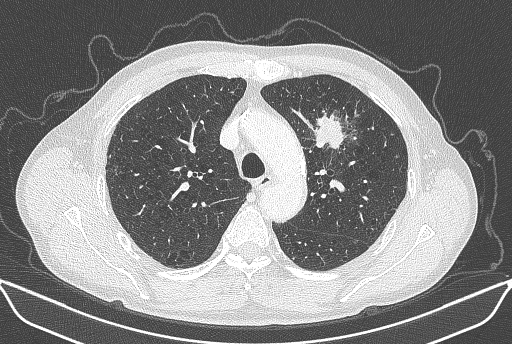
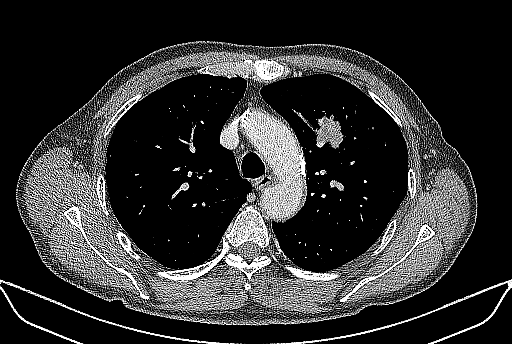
Thoracic CT, transverse slice, shown in a lung window and a soft-tissue window.
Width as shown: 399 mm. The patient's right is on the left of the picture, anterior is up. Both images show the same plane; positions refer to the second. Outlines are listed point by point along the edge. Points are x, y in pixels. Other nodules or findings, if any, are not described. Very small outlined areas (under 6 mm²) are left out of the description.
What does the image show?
This slice shows a solid nodule within the upper left lung, with aerated lung around it, toward the front, about 27 x 21 mm. Suspicious for primary lung cancer.
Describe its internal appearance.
It has a median attenuation of about 55 HU.
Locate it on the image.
Outline: 326,116 330,120 334,122 336,121 336,125 338,127 341,127 340,131 344,133 344,137 341,139 342,140 341,143 336,148 332,147 330,143 322,140 319,141 320,140 317,136 321,128 318,123 318,120.